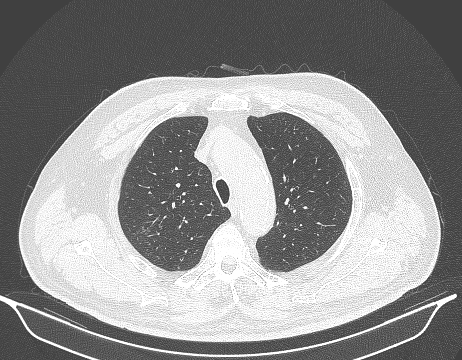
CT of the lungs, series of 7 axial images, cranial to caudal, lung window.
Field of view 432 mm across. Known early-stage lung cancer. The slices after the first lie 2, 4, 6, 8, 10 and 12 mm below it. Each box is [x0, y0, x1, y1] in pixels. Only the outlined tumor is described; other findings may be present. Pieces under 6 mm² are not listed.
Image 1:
A nodule is seen in the upper right lung, surrounded by aerated lung, toward the back; it measures about 13 by 8 mm here. It lies within [137, 227, 150, 235].
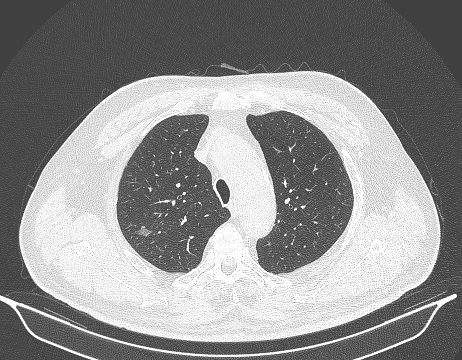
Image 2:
At this level it is about 19 by 12 mm.
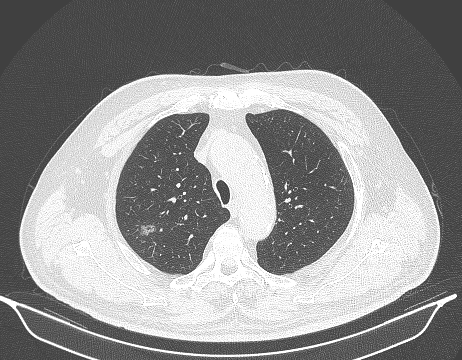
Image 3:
The nodule measures about 1.9 x 1.3 cm here.
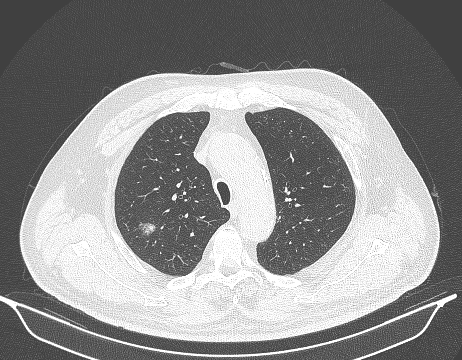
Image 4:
At this level it is about 18 by 15 mm.
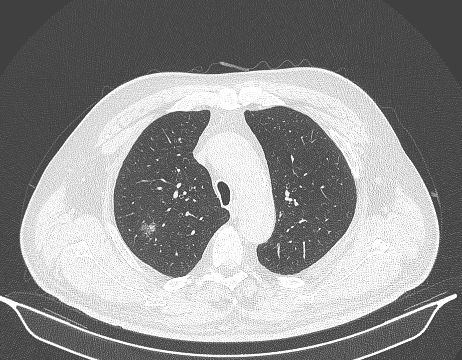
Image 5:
It measures about 18 by 16 mm on this slice.
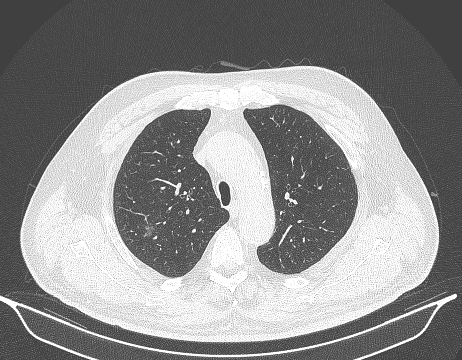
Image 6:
It measures about 15 x 15 mm on this slice.
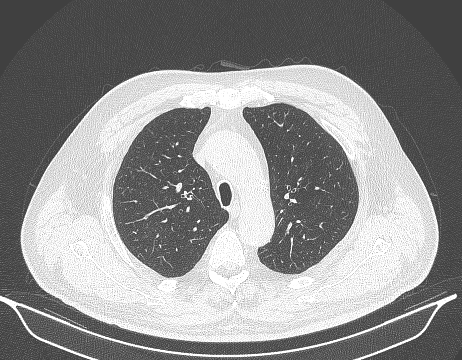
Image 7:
The nodule measures about 15 x 10 mm here.
Impression: Nodule measuring 1.8 x 1.5 cm on its widest slice and 16 mm from top to bottom, volume about 1.9 mL. This is the known early-stage lung cancer.